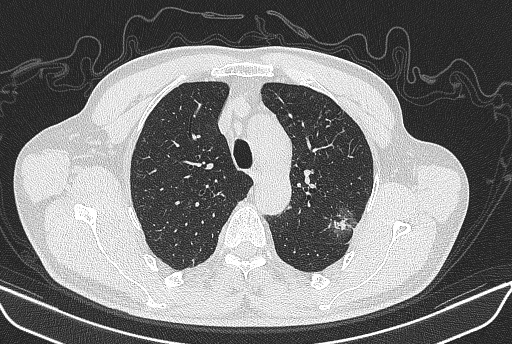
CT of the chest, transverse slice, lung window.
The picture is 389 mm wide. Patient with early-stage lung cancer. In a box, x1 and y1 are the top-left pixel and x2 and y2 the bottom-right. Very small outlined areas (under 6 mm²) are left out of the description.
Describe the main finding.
This slice shows a nodule within the upper left lung, with aerated lung around it, posteriorly, about 2.0 x 1.9 cm. This is the known early-stage lung cancer.
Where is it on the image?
Position: x1=330 y1=209 x2=353 y2=231.